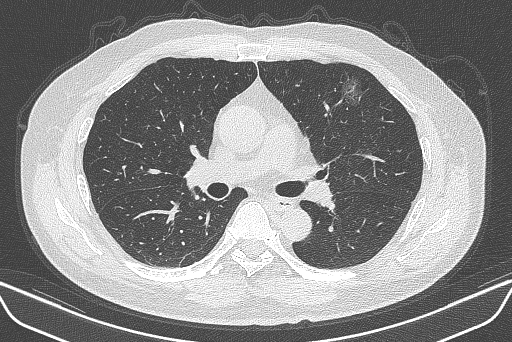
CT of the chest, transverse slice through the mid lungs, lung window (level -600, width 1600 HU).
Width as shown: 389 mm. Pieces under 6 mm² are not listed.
On this image: This slice shows a ground-glass nodule within the mid left lung, with aerated lung around it, anteriorly, about 24 x 18 mm.
Impression: Primary lung cancer should be considered.